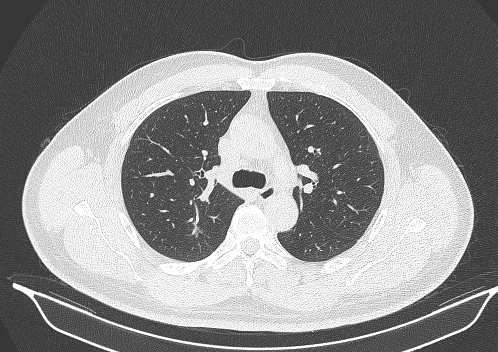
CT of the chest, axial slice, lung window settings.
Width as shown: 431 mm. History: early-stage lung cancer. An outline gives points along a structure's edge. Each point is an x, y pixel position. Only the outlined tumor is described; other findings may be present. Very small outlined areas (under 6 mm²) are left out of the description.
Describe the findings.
This slice shows a nodule in the right lung, surrounded by aerated lung, posteriorly, about 1.8 x 1.0 cm. This slice lies near the upper end of the tumor.
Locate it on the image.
Its edge follows (193, 221) (197, 221) (198, 229) (201, 232) (196, 240) (194, 240) (192, 238) (192, 223).